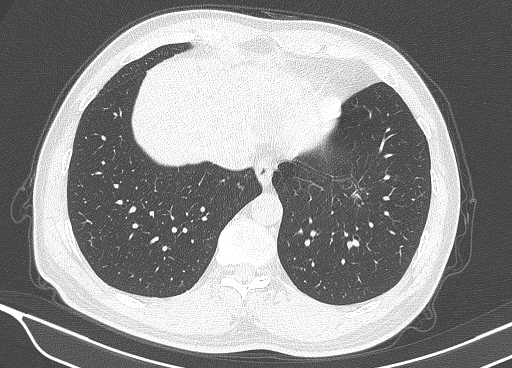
Thoracic CT, axial image, lung window.
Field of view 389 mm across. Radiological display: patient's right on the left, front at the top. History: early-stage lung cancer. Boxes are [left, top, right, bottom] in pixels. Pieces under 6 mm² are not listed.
There is a nodule in the lower left lung, surrounded by aerated lung, measuring about 7 by 4 mm on this slice. This slice lies near the lower end of the tumor. Its bounding box is [354, 191, 359, 199].